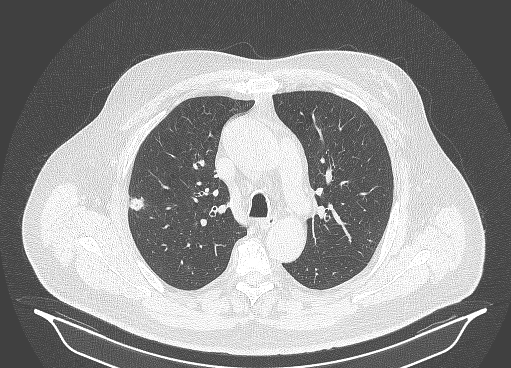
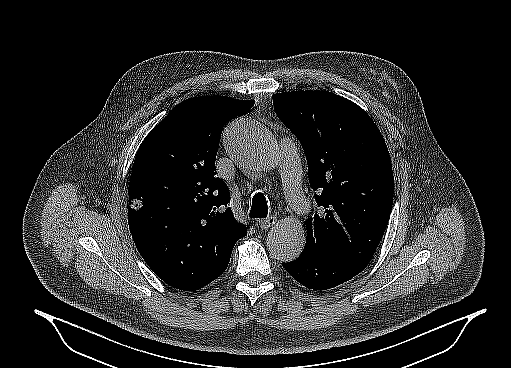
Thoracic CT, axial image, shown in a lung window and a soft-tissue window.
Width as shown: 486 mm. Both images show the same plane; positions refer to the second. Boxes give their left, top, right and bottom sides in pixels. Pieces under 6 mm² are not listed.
There is a solid nodule in the right lung, measuring about 18 by 17 mm on this slice. Position: left=129, top=197, right=145, bottom=212. Primary lung cancer should be considered.